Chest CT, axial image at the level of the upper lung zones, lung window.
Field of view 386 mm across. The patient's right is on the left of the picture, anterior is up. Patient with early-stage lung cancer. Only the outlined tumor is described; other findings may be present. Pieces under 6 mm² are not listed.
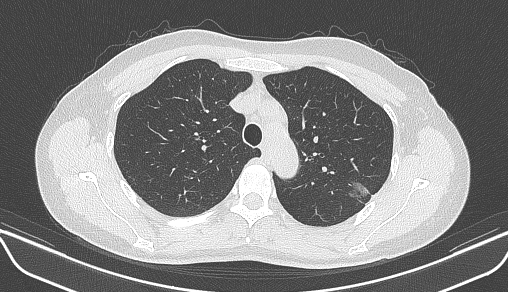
There is a nodule in the upper left lung, surrounded by aerated lung, posteriorly, measuring about 1.8 x 1.3 cm on this slice. This is the known early-stage lung cancer.